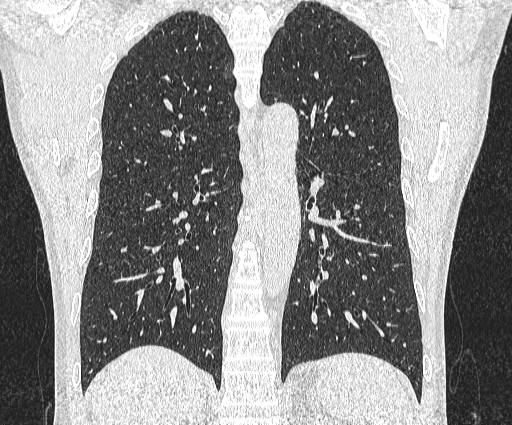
CT of the chest, coronal reformatted image, lung window.
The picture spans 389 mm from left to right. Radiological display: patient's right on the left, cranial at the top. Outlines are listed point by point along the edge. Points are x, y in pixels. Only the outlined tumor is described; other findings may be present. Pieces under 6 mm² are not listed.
A nodule is seen in the upper right lung; it measures about 20 x 9 mm here. Its edge follows (229, 55) (231, 55) (232, 57) (233, 77) (231, 79) (225, 79) (224, 67) (225, 63) (228, 61). Suspicious for primary lung cancer.